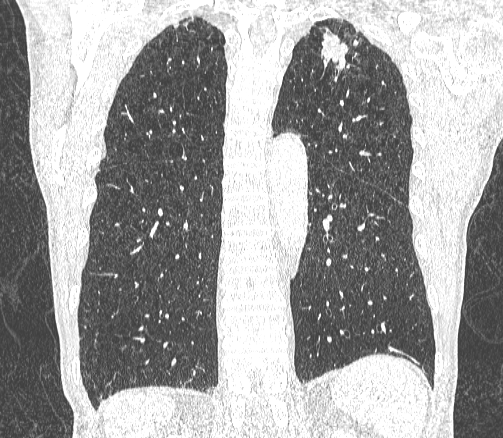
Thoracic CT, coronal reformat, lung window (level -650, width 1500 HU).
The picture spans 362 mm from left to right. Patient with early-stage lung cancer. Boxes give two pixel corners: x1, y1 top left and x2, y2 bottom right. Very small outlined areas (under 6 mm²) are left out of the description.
Findings: This plane shows a solid nodule within the upper left lung, with aerated lung around it, about 27 x 22 mm. Location on the image: x1=320 y1=35 x2=347 y2=67.
Conclusion: This is the known early-stage lung cancer.